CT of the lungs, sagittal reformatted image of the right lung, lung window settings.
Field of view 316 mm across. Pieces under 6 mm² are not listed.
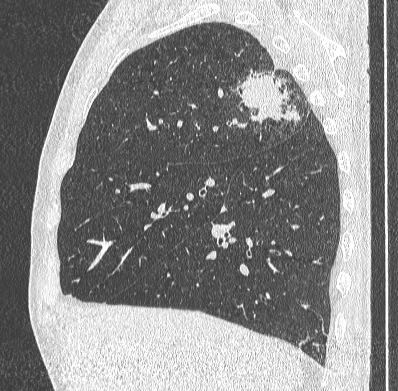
A solid mass is seen within the upper right lung, with aerated lung around it, toward the back; it measures about 43 x 41 mm here. Concerning for primary lung cancer.